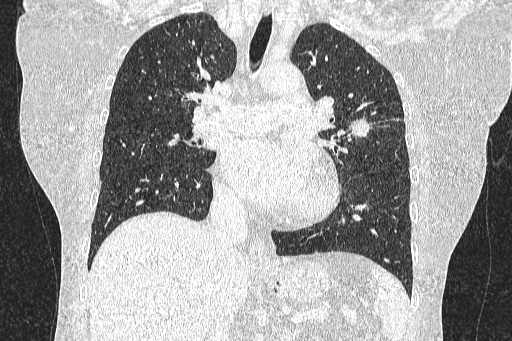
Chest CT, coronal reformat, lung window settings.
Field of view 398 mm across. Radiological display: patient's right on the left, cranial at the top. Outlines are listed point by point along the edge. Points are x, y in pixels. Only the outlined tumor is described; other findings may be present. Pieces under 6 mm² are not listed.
FINDINGS: There is a nodule within the mid left lung, with aerated lung around it, measuring about 1.9 x 1.8 cm on this plane. Its edge follows (358, 117) (366, 117) (367, 121) (369, 122) (370, 129) (367, 131) (367, 137) (365, 139) (362, 139) (360, 137) (354, 137) (354, 135) (351, 133) (349, 128) (350, 122) (352, 120) (356, 120).
IMPRESSION: Suspicious for primary lung cancer.